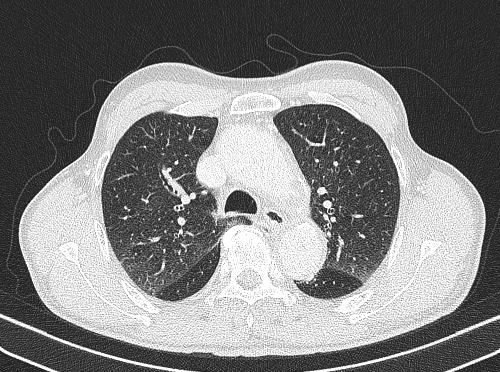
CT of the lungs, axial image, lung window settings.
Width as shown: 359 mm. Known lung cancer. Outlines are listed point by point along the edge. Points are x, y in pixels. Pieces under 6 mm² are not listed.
On this image: This slice shows a lesion in the right lung, surrounded by aerated lung, about 8 x 8 mm. This slice lies near the upper end of the tumor. Outline: 145,202 148,202 151,205 151,208 148,211 145,211 142,208 142,205.